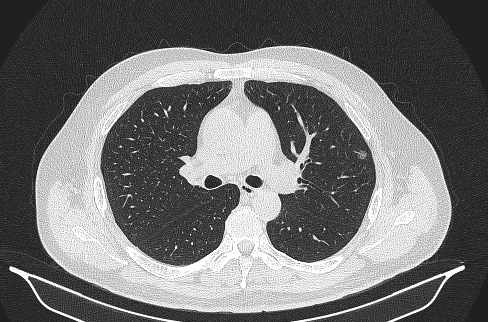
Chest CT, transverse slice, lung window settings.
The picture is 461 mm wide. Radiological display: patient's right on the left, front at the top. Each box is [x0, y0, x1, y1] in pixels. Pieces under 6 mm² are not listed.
On this image: A nodule is seen in the mid left lung, surrounded by aerated lung; it measures about 14 by 11 mm here. Its bounding box is [354, 149, 368, 160].
Conclusion: Concerning for primary lung cancer.